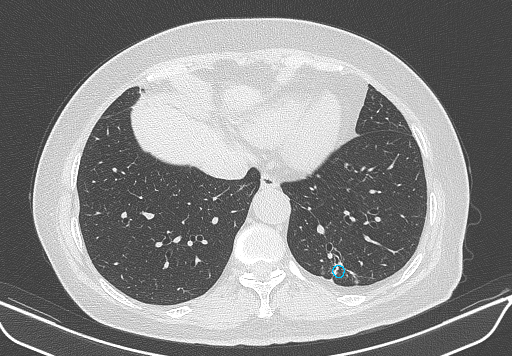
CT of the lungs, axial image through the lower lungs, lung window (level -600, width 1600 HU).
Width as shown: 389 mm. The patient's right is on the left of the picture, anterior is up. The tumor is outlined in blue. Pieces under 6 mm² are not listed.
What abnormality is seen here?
Nodule within the lower left lung, with aerated lung around it, toward the back, about 9 by 8 mm in this plane. The tumor is larger on the slices above.